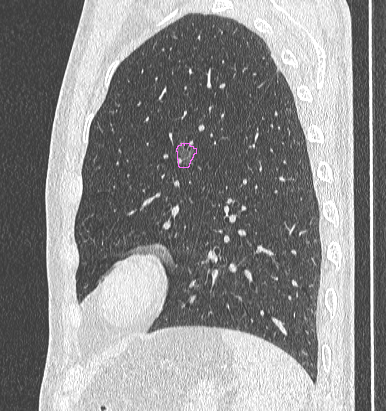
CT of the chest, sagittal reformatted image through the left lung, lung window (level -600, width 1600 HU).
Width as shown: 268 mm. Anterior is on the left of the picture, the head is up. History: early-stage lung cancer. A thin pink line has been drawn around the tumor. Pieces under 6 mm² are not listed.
Findings: There is a pure ground-glass nodule in the mid left lung, surrounded by aerated lung, measuring about 1.7 x 1.3 cm on this plane.
IMPRESSION: In keeping with the known early-stage lung cancer.